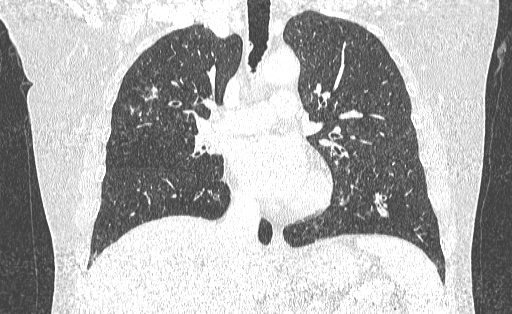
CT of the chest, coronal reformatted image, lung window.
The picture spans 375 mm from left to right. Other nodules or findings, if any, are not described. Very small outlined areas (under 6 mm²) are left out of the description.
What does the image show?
Nodule within the right lung, with aerated lung around it, about 15 by 14 mm in this plane. Primary lung cancer should be considered.